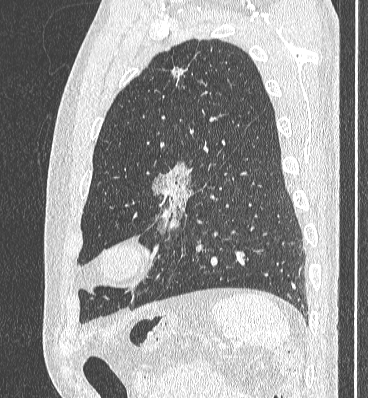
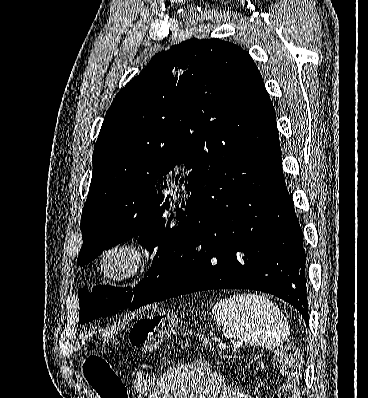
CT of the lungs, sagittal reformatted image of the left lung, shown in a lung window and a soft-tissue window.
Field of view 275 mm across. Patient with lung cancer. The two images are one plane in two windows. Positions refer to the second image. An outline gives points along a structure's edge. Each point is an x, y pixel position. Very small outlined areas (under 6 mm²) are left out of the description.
This plane shows a mass within the left lung, with aerated lung around it, about 55 x 33 mm. Its edge follows 177,159 182,159 193,170 189,187 193,190 194,195 188,200 187,212 176,215 175,223 166,230 162,227 162,221 160,220 160,214 162,213 159,205 160,200 154,196 153,181 157,174 167,173. This is the known lung cancer.